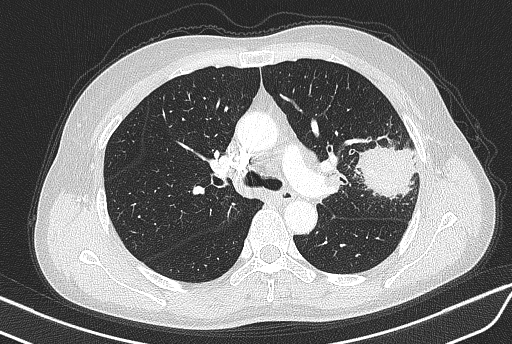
Chest CT, transverse slice, lung window.
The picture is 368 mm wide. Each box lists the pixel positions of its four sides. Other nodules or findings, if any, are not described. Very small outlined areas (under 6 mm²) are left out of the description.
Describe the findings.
A solid mass is seen within the left lung; it measures about 44 x 41 mm here. Suspicious for primary lung cancer.
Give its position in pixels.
Position: left=357, top=145, right=416, bottom=197.